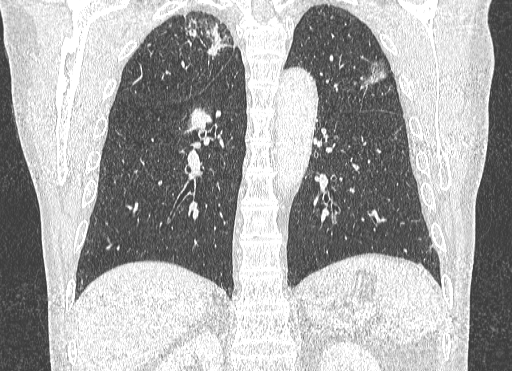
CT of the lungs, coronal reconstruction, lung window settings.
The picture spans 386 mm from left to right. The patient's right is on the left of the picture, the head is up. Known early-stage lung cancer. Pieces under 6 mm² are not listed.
On this image: Lesion in the upper left lung, surrounded by aerated lung, about 30 by 19 mm in this plane.
IMPRESSION: This is the known early-stage lung cancer.